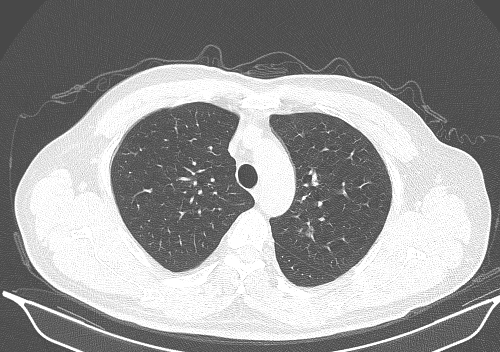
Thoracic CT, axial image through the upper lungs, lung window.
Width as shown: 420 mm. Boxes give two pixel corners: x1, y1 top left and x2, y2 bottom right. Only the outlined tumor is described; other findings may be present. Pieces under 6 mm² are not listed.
{"findings": "Nodule in the upper left lung, surrounded by aerated lung, posteriorly, about 16 x 11 mm in this plane.", "position": "x1=299 y1=225 x2=316 y2=239.", "impression": "Primary lung cancer should be considered."}